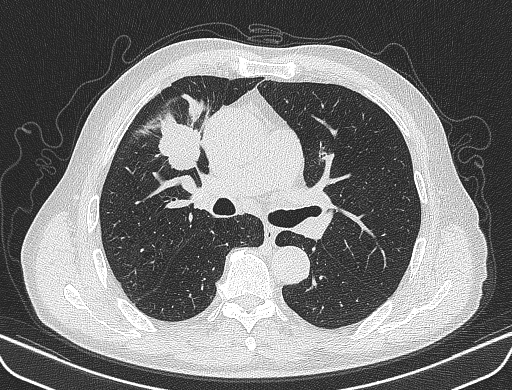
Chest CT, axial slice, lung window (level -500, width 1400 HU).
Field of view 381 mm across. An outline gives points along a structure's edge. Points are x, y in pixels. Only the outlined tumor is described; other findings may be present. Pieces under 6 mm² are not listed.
Solid mass within the mid right lung, toward the front, about 40 by 33 mm in this plane. Outline: 176,124 192,127 199,132 198,141 200,147 199,150 200,157 197,160 196,165 191,170 188,171 173,167 169,164 169,158 165,157 161,153 160,139 162,134 159,130 164,125 174,126. Primary lung cancer should be considered.